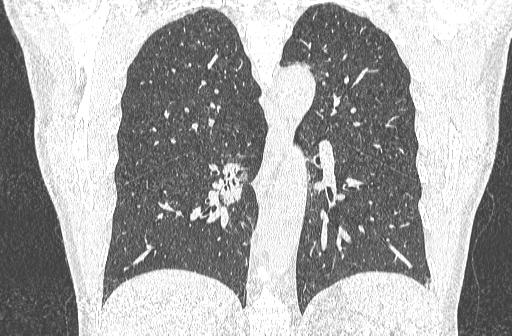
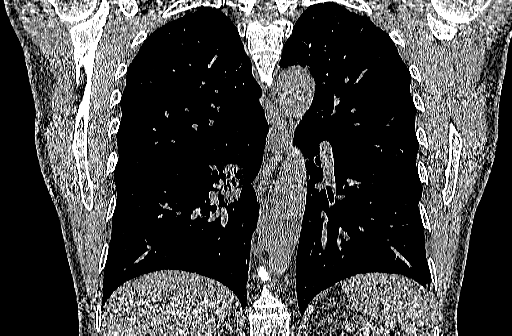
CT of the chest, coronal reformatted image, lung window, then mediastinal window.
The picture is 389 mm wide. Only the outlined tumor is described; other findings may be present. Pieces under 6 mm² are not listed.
FINDINGS: A nodule is seen within the right lung; it measures about 35 x 20 mm here.
Conclusion: Primary lung cancer should be considered.